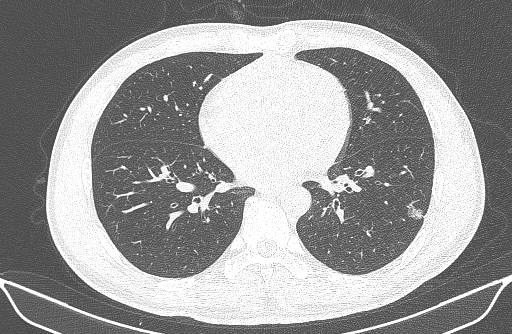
CT of the chest, axial slice, lung window settings.
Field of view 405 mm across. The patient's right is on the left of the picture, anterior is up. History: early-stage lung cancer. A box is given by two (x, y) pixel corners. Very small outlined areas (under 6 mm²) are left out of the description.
FINDINGS: Nodule in the left lung, surrounded by aerated lung, posteriorly, about 1.4 x 1.2 cm in this plane. It lies within (408, 205)-(423, 218).
Summary: In keeping with the known early-stage lung cancer.